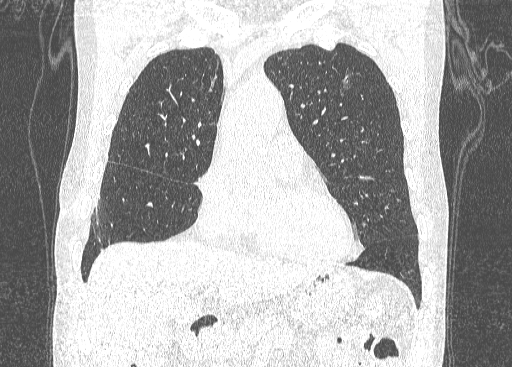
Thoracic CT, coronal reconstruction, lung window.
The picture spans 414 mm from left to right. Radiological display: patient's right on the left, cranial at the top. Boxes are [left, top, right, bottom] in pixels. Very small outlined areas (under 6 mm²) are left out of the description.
Nodule in the upper left lung, surrounded by aerated lung, about 13 x 10 mm in this plane. Location on the image: [340, 72, 350, 87]. Suspicious for primary lung cancer.